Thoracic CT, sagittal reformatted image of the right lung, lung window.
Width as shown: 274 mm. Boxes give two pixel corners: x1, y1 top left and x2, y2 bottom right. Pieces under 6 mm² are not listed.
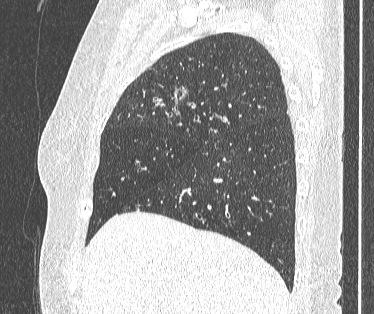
This plane shows a nodule within the right lung, with aerated lung around it, about 14 x 13 mm. Its bounding box is x1=172 y1=86 x2=186 y2=101. Suspicious for primary lung cancer.